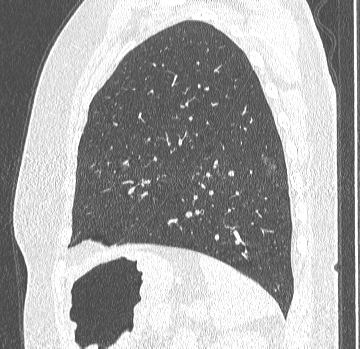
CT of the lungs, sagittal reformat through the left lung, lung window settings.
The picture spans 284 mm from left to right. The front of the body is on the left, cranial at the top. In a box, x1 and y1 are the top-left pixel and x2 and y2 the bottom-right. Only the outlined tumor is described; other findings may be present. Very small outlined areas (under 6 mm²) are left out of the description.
Description: A ground-glass nodule is seen in the mid left lung, surrounded by aerated lung, toward the back; it measures about 18 by 15 mm here. Location on the image: x1=262 y1=156 x2=280 y2=175.
Conclusion: Suspicious for primary lung cancer.